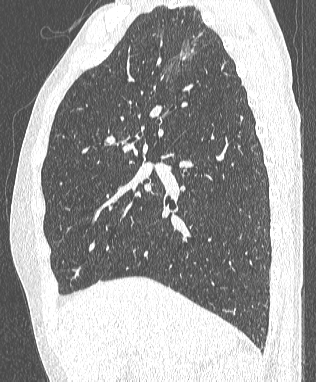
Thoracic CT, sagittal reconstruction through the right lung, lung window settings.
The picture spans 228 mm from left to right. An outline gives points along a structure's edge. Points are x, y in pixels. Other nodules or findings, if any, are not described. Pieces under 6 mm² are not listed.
On this image: There is a lesion in the upper right lung, surrounded by aerated lung, measuring about 26 by 12 mm on this plane. Outline: 186,43 188,46 193,47 194,52 191,53 189,57 185,57 184,63 179,63 176,68 165,68 164,67 165,62 178,59 178,57 175,56 175,54.
Summary: Suspicious for primary lung cancer.